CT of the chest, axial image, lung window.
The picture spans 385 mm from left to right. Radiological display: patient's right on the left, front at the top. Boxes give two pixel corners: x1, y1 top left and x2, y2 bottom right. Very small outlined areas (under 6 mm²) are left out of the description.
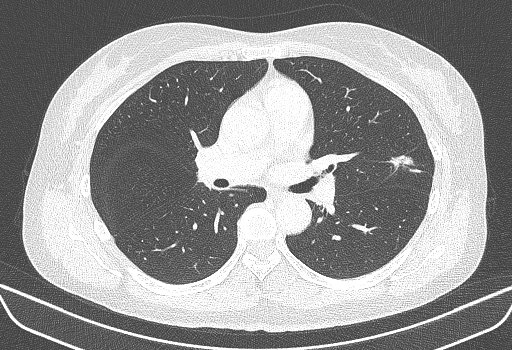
Solid nodule within the mid left lung, with aerated lung around it, about 25 x 14 mm in this plane. Location on the image: x1=390 y1=153 x2=420 y2=174. Concerning for primary lung cancer.